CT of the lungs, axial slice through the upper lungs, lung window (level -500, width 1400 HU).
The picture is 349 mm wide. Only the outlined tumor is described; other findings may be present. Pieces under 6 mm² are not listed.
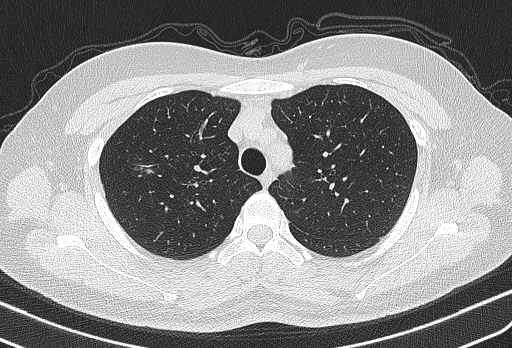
Description: Nodule within the upper right lung, with aerated lung around it, about 15 x 8 mm in this plane.
Impression: Suspicious for primary lung cancer.